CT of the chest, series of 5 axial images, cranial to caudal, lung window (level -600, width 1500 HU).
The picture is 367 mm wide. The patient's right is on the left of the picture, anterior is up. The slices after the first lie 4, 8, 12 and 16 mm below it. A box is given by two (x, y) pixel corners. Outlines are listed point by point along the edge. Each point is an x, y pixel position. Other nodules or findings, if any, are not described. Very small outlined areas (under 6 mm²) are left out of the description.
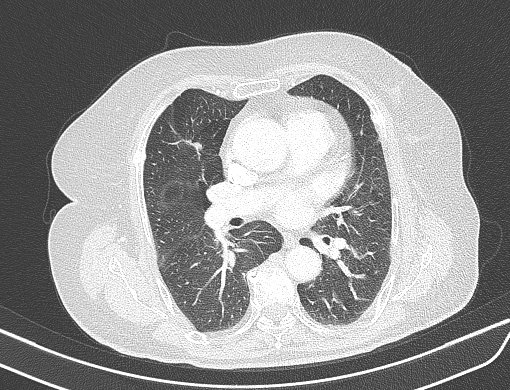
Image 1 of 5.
There is a mass in the mid right lung, surrounded by aerated lung, measuring about 3.2 x 2.3 cm on this slice. Its outline runs through (189, 140) (202, 149) (202, 154) (205, 158) (204, 161) (208, 164) (208, 170) (204, 174) (199, 170) (196, 176) (182, 175) (181, 179) (176, 181) (174, 179) (175, 172) (181, 168) (199, 170) (196, 166) (196, 162) (191, 159) (190, 153) (192, 151) (185, 145).
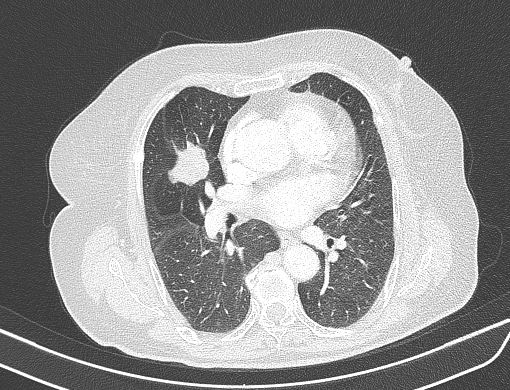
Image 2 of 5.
At this level it is about 34 by 31 mm. Location on the image: (168, 142)-(209, 185).
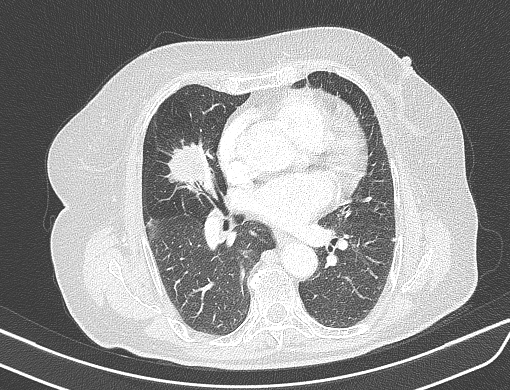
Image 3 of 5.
Two separate areas of tumor are outlined on this slice. The tumor lies within the mid right lung, with aerated lung around it. Part 1 measures about 4.3 x 3.6 cm. Part 2 measures about 6 x 2 mm. Part 1. It lies within (166, 144)-(214, 193). Part 2. It lies within (198, 187)-(201, 193).
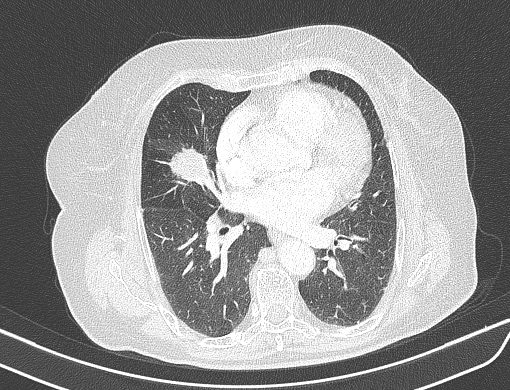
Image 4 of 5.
There is a solid mass within the right lung, with aerated lung around it, measuring about 3.8 x 2.9 cm on this slice. Position: (168, 146)-(211, 191).
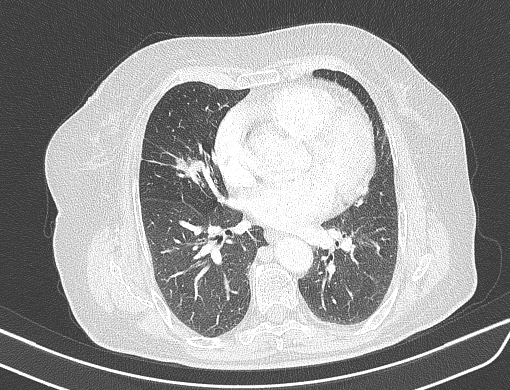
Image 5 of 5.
The mass measures about 32 x 20 mm here. Its bounding box is (174, 154)-(212, 185).
Summary: Solid mass measuring 43 x 36 mm on its widest slice and 23 mm from top to bottom, volume about 12 mL. Primary lung cancer should be considered.